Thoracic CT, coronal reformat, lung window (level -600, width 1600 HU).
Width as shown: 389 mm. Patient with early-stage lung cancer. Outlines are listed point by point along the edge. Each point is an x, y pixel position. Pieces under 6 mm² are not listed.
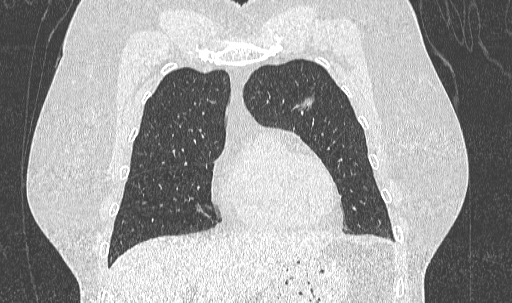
FINDINGS: This plane shows a nodule in the mid left lung, surrounded by aerated lung, about 16 x 10 mm. Its outline runs through 305,96 313,97 313,103 311,105 311,108 303,112 300,112 299,105 305,98.
Impression: In keeping with the known early-stage lung cancer.